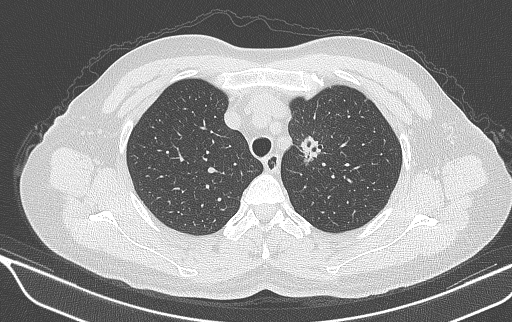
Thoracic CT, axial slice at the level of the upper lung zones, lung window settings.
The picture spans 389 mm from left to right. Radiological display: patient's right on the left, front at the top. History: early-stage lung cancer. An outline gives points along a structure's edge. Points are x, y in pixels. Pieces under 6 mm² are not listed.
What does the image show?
Lesion in the upper left lung, about 2.0 x 1.8 cm in this plane. In keeping with the known early-stage lung cancer.
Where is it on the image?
Outline: 305,137 312,137 313,140 316,141 320,145 320,148 322,151 321,154 316,155 314,160 307,162 304,160 305,153 301,146 301,143.